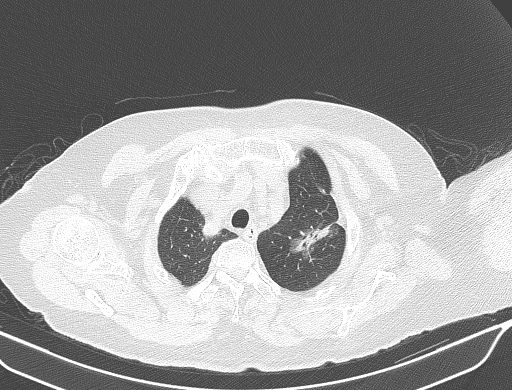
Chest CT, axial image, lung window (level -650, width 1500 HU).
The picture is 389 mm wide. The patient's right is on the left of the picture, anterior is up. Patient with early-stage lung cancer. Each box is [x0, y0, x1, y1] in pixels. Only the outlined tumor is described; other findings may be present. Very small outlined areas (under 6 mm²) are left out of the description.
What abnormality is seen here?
Three separate areas of tumor are outlined on this slice. The tumor lies in the upper left lung, surrounded by aerated lung. Part 1 measures about 27 x 16 mm. Part 2 measures about 18 x 7 mm. Part 3 measures about 6 by 5 mm. This is the known early-stage lung cancer.
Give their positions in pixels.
Part 1. Its bounding box is [301, 221, 330, 244]. Part 2. It lies within [331, 212, 340, 234]. Part 3. Position: [325, 213, 331, 220].